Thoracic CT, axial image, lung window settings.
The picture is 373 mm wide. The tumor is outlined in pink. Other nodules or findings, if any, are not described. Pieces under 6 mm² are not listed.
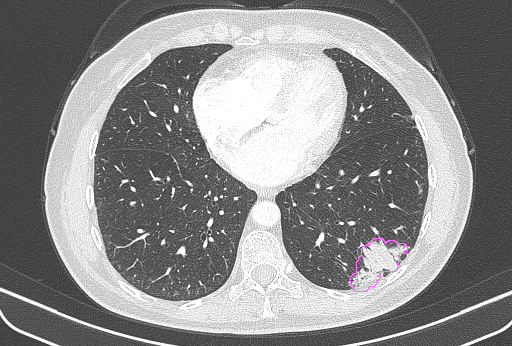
Mass in the lower left lung, toward the back, about 49 by 28 mm in this plane. Suspicious for primary lung cancer.